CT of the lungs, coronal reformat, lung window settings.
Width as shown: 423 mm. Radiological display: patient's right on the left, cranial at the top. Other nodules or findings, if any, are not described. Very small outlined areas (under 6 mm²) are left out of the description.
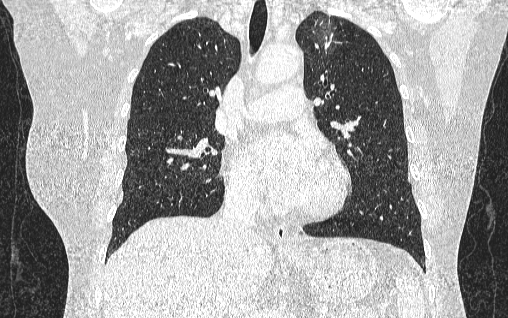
A mass is seen in the upper left lung, surrounded by aerated lung; it measures about 3.5 x 2.4 cm here. Suspicious for primary lung cancer.